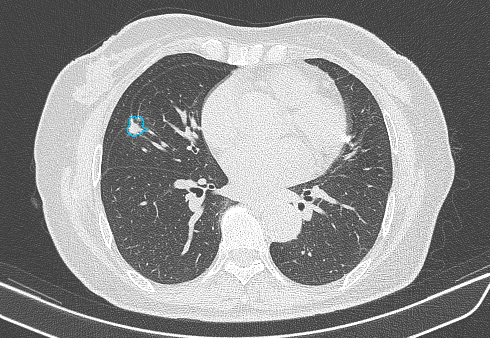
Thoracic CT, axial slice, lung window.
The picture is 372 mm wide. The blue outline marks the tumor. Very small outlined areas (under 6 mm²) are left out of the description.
FINDINGS: Solid nodule within the right lung, with aerated lung around it, about 15 by 14 mm in this plane.
Impression: Concerning for primary lung cancer.